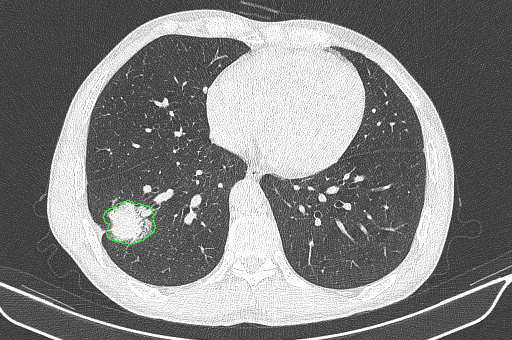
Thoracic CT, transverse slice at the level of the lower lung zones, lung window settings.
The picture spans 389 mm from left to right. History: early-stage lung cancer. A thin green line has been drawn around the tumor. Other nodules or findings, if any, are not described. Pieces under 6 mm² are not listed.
There is a solid mass within the lower right lung, with aerated lung around it, posteriorly, measuring about 40 by 32 mm on this slice. This is the known early-stage lung cancer.